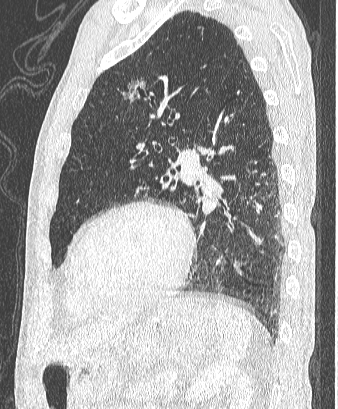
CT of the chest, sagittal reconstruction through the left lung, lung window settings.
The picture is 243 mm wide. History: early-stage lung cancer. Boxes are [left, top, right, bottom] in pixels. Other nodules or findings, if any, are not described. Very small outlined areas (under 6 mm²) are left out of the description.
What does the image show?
There is a nodule in the upper left lung, surrounded by aerated lung, measuring about 2.0 x 1.4 cm on this plane. This is the known early-stage lung cancer.
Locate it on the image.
It lies within [123, 79, 145, 102].